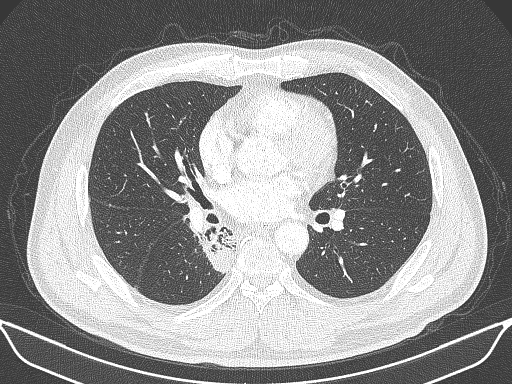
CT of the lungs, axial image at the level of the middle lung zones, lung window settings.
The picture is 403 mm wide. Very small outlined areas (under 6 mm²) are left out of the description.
A solid mass is seen within the mid right lung, toward the back; it measures about 38 by 29 mm here. Suspicious for primary lung cancer.